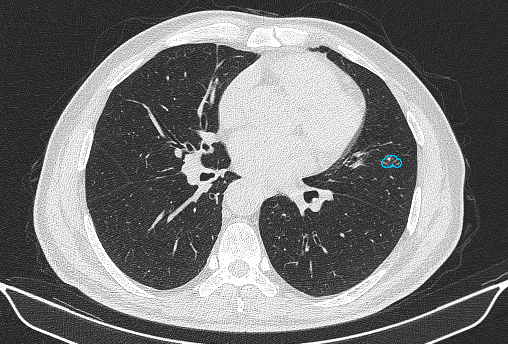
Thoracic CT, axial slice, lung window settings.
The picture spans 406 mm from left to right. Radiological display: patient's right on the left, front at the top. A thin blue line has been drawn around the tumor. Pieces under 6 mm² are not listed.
- Findings: This slice shows a nodule within the mid left lung, with aerated lung around it, about 15 by 9 mm.
- Impression: Primary lung cancer should be considered.